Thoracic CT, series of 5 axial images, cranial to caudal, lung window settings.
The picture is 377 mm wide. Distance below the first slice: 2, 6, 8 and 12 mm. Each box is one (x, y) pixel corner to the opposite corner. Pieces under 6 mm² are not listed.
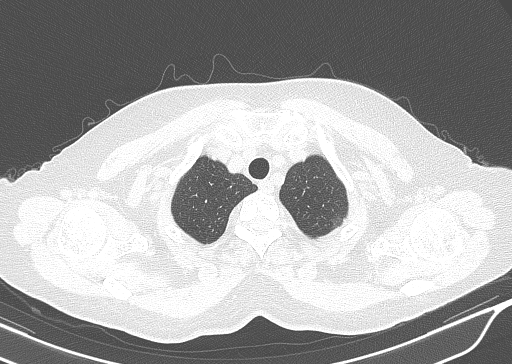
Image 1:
There is a nodule within the upper left lung, measuring about 10 x 7 mm on this slice. The tumor is larger on the slices below. It lies within (331, 215) to (341, 225).
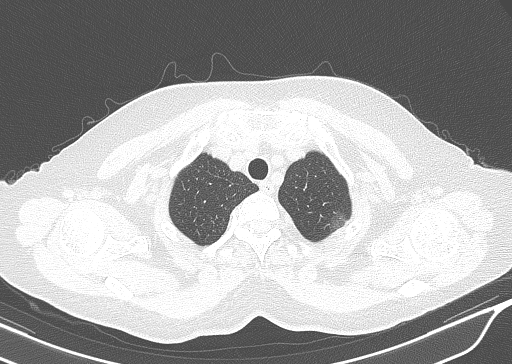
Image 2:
It measures about 1.7 x 1.5 cm on this slice. It lies within (326, 213) to (346, 233).
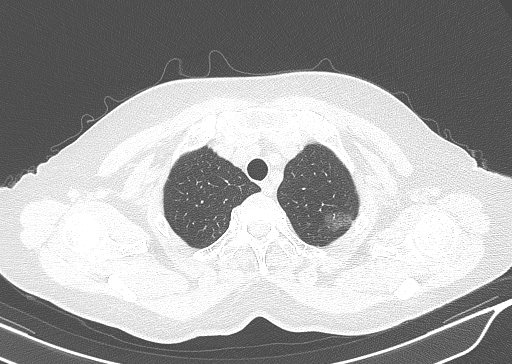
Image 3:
The pure ground-glass nodule measures about 2.2 x 1.7 cm here. It lies within (325, 212) to (351, 233).
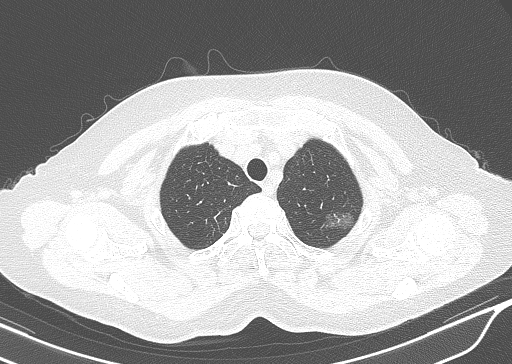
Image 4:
A ground-glass nodule is seen within the upper left lung, with aerated lung around it, toward the back; it measures about 2.1 x 1.7 cm here. Position: (326, 211) to (352, 232).
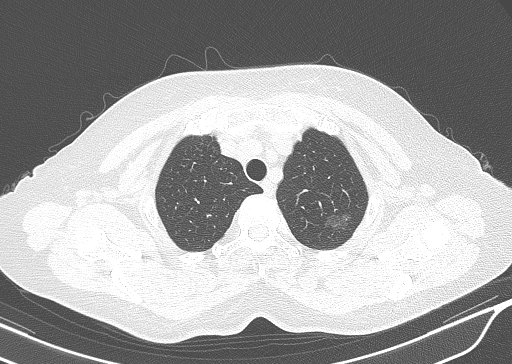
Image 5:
It measures about 21 x 14 mm on this slice. Its bounding box is (326, 213) to (353, 229).
IMPRESSION: Ground-glass nodule measuring 22 by 17 mm on its widest slice and 18 mm from top to bottom, volume about 2.7 mL. Concerning for primary lung cancer.